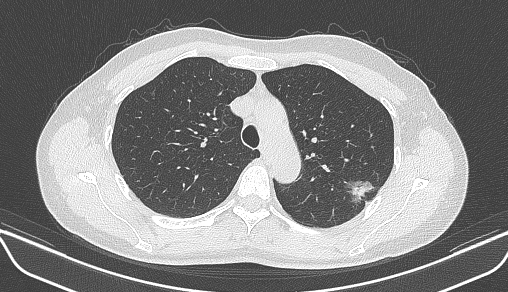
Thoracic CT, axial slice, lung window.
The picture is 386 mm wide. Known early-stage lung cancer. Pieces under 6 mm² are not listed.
On this image: This slice shows a nodule within the upper left lung, with aerated lung around it, toward the back, about 23 by 18 mm.
Summary: In keeping with the known early-stage lung cancer.